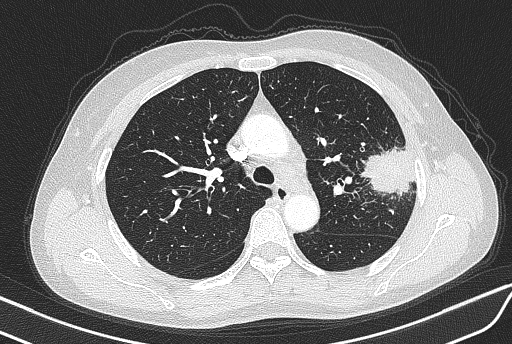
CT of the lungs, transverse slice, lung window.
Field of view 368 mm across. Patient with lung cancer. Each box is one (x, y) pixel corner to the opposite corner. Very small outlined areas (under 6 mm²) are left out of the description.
FINDINGS: Solid mass in the upper left lung, about 39 by 35 mm in this plane. Location on the image: (365, 148) to (415, 195).
Summary: In keeping with the known lung cancer.